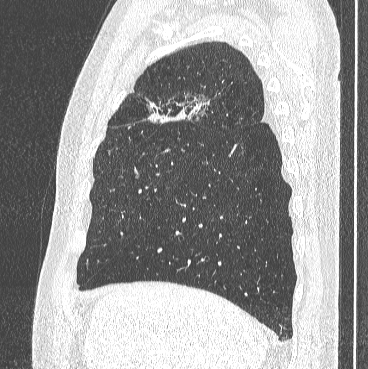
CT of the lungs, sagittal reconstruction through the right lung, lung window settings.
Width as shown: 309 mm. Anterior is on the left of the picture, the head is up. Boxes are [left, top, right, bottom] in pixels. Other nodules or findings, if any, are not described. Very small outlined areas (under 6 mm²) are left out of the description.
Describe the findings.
There is a mass in the right lung, surrounded by aerated lung, measuring about 5.4 x 3.4 cm on this plane. Suspicious for primary lung cancer.
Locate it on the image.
Position: [147, 90, 209, 125].